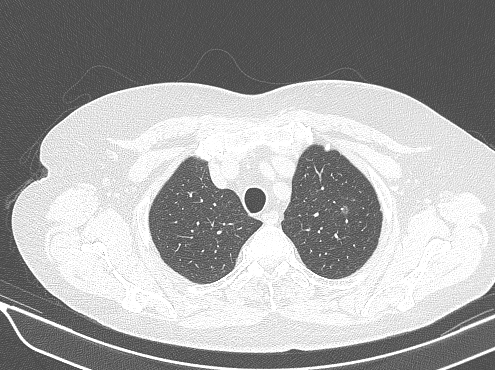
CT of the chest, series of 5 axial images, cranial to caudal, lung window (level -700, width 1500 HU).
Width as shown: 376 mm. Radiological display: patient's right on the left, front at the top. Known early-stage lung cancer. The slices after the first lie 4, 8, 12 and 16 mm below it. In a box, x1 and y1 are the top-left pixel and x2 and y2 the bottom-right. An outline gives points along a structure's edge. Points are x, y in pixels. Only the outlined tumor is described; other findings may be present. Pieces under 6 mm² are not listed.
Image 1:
Nodule in the upper left lung, surrounded by aerated lung, about 14 x 8 mm in this plane. Outline: 349,199 353,200 352,204 353,207 351,209 349,208 347,214 344,215 342,214 340,209 343,205 347,206 349,205 348,203.
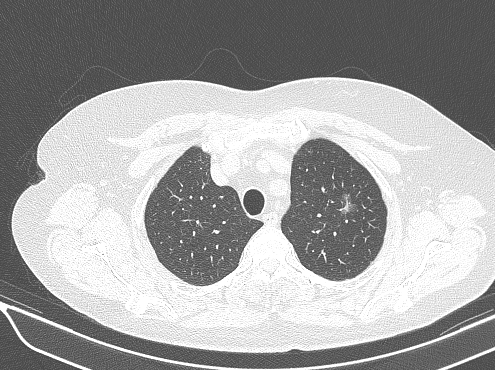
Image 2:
At this level it is about 1.8 x 1.5 cm.
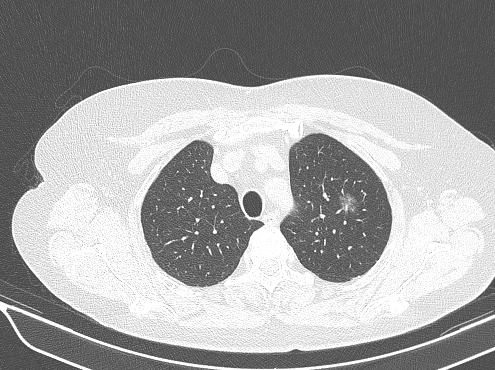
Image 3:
At this level it is about 1.8 x 1.7 cm.
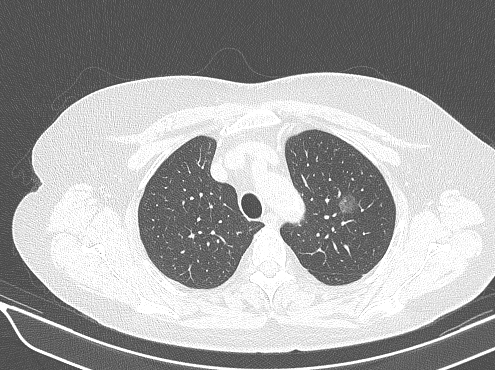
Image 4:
It measures about 16 x 16 mm on this slice.
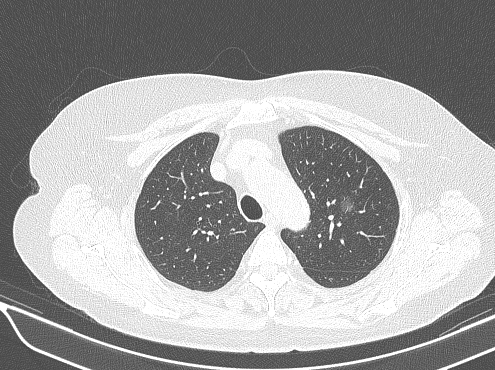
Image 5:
It measures about 13 x 12 mm on this slice. Its bounding box is x1=339 y1=197 x2=355 y2=212.
IMPRESSION: Nodule measuring 1.8 x 1.7 cm on its widest slice and 22 mm from top to bottom, volume about 2.6 mL. This is the known early-stage lung cancer.